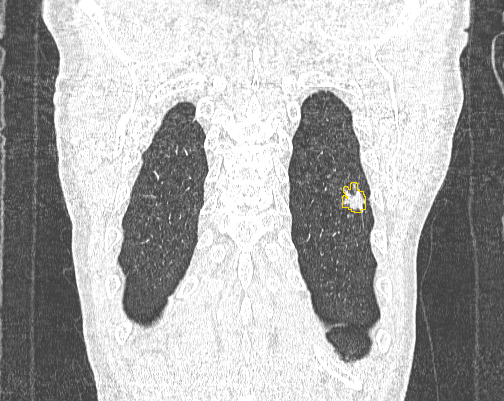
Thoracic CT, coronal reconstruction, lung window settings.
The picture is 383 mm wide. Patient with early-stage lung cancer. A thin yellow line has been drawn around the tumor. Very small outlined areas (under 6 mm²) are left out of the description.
This plane shows a solid nodule in the mid left lung, surrounded by aerated lung, about 23 x 18 mm. In keeping with the known early-stage lung cancer.